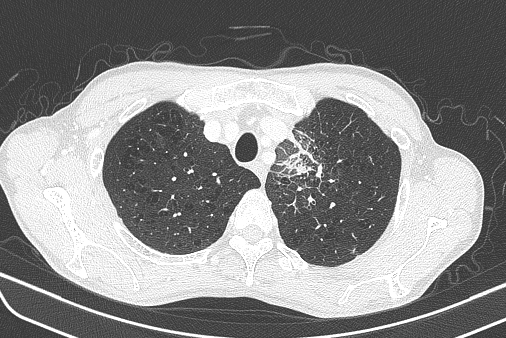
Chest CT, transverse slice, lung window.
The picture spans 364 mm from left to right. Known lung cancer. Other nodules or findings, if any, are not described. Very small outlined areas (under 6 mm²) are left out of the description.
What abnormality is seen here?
This slice shows a mass in the upper left lung, about 39 x 32 mm. In keeping with the known lung cancer.